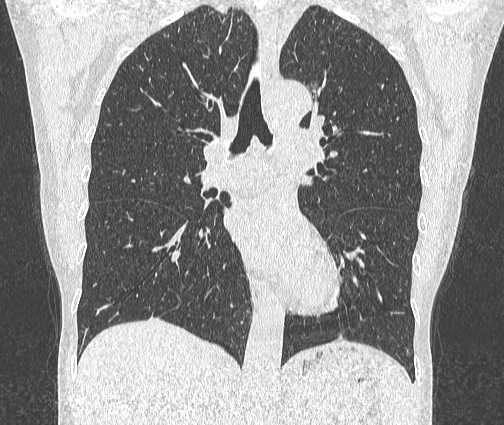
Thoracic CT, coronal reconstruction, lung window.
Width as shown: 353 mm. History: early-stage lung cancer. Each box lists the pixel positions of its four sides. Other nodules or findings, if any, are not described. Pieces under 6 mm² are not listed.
- Findings: A lesion is seen within the upper left lung; it measures about 1.1 x 1.1 cm here. Only the margin of the tumor lies in this plane.
- Position: It lies within left=310, top=83, right=324, bottom=95.